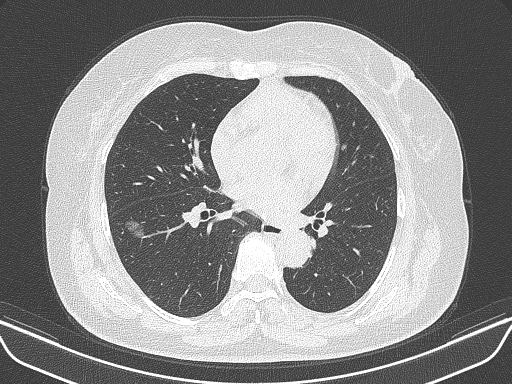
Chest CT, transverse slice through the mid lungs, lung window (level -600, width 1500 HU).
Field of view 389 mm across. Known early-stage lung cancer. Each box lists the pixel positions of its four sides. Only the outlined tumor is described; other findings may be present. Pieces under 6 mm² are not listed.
FINDINGS: A nodule is seen in the mid right lung, surrounded by aerated lung; it measures about 18 by 12 mm here. Its bounding box is left=124, top=219, right=144, bottom=237.
Conclusion: This is the known early-stage lung cancer.